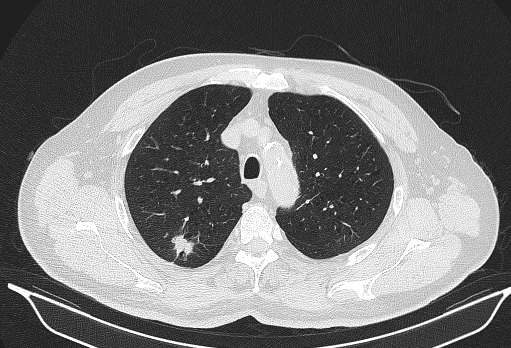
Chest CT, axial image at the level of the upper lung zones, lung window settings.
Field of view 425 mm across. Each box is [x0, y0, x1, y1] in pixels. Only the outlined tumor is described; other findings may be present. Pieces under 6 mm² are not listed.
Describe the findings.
There is a solid nodule within the upper right lung, with aerated lung around it, toward the back, measuring about 23 x 20 mm on this slice. Concerning for primary lung cancer.
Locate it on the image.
It lies within [171, 234, 197, 257].